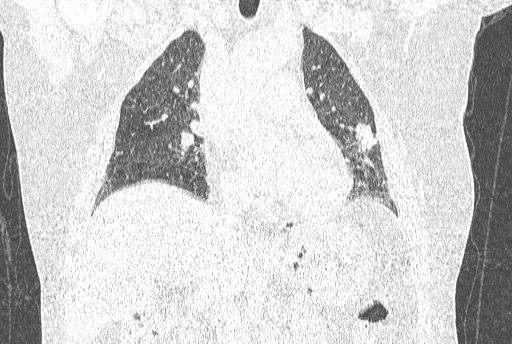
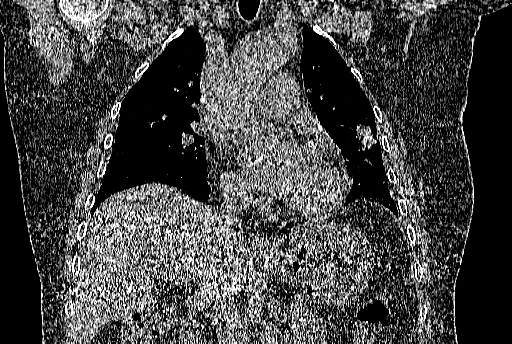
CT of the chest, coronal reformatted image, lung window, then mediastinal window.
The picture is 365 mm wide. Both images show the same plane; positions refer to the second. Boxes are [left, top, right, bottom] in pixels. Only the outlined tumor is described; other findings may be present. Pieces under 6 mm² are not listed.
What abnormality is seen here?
There is a nodule within the mid left lung, measuring about 2.1 x 1.3 cm on this plane. Suspicious for primary lung cancer.
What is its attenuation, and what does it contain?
It has a median CT number of about 35 HU.
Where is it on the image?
It lies within [356, 122, 374, 149].